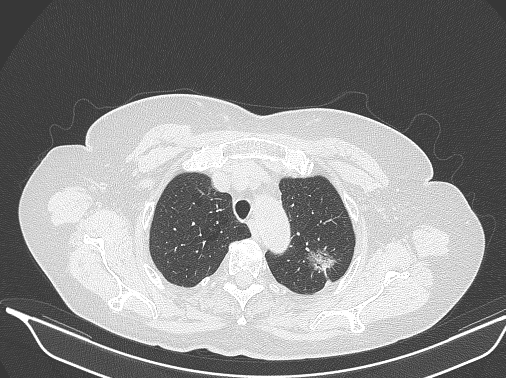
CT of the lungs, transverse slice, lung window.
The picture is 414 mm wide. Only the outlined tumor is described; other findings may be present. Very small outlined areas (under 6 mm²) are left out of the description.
Description: There is a nodule in the upper left lung, surrounded by aerated lung, posteriorly, measuring about 27 by 22 mm on this slice.
IMPRESSION: Primary lung cancer should be considered.